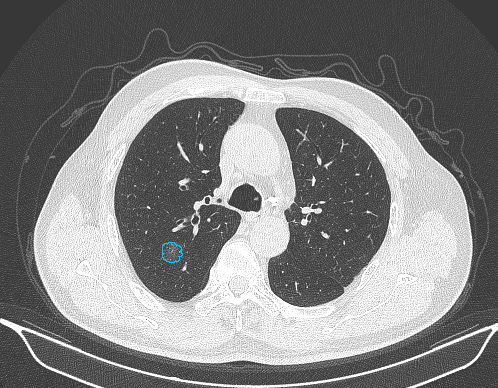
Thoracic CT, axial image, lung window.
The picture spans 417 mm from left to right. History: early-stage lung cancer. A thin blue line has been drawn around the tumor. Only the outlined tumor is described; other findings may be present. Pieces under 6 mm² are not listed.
- Findings: A ground-glass nodule is seen within the right lung, with aerated lung around it, toward the back; it measures about 1.8 x 1.7 cm here.
- Impression: In keeping with the known early-stage lung cancer.